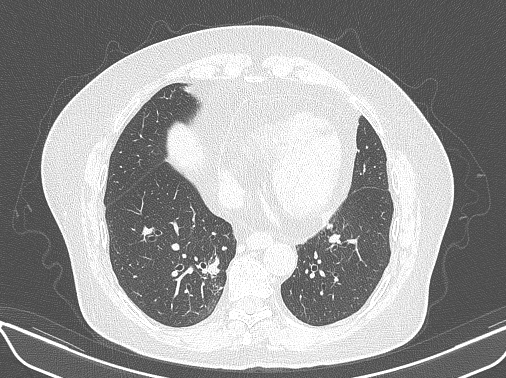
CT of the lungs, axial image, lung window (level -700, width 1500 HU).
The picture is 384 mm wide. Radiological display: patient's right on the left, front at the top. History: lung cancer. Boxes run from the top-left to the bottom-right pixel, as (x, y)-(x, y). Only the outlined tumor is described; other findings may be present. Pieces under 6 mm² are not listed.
Findings: There is a lesion in the lower right lung, toward the back, measuring about 21 by 16 mm on this slice. Its bounding box is (195, 256)-(220, 279).
Conclusion: In keeping with the known lung cancer.